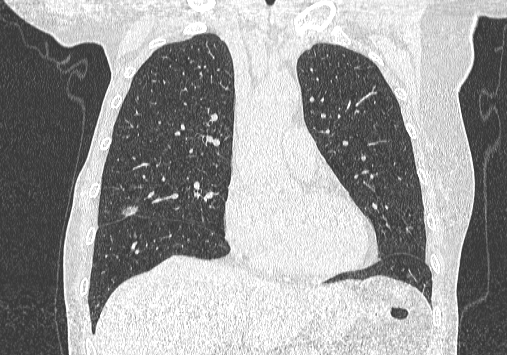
Thoracic CT, coronal reformatted image, lung window settings.
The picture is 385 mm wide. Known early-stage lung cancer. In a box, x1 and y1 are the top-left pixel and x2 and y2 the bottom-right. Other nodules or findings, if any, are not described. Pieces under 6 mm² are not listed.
Description: A nodule is seen within the right lung, with aerated lung around it; it measures about 14 by 10 mm here. Its bounding box is x1=122 y1=204 x2=137 y2=217.
Impression: This is the known early-stage lung cancer.